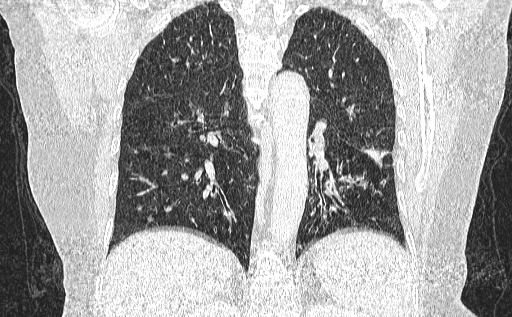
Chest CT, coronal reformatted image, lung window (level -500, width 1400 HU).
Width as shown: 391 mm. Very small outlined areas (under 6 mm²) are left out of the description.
There is a nodule within the left lung, with aerated lung around it, measuring about 1.8 x 1.2 cm on this plane. Only the margin of the tumor lies in this plane.